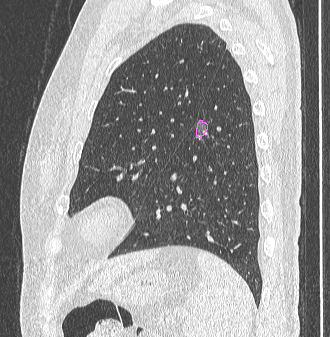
CT of the chest, sagittal reformatted image of the left lung, lung window settings.
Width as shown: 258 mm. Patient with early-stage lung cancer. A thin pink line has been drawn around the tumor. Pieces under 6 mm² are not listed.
Description: There is a nodule in the mid left lung, surrounded by aerated lung, measuring about 13 x 8 mm on this plane.
Impression: In keeping with the known early-stage lung cancer.